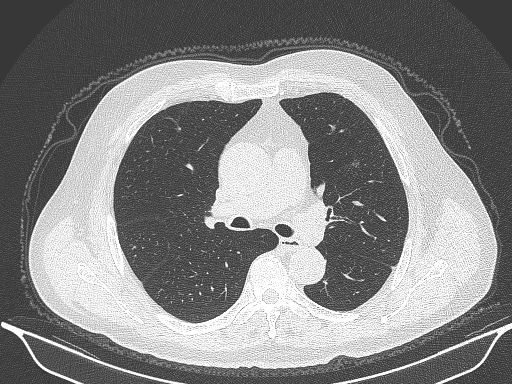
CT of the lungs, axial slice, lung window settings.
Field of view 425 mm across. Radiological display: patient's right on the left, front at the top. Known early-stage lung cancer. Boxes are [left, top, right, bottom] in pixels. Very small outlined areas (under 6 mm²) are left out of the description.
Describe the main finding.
This slice shows a nodule within the left lung, with aerated lung around it, about 12 x 11 mm. The tumor is larger on the slices above.
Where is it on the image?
It lies within [346, 157, 359, 168].